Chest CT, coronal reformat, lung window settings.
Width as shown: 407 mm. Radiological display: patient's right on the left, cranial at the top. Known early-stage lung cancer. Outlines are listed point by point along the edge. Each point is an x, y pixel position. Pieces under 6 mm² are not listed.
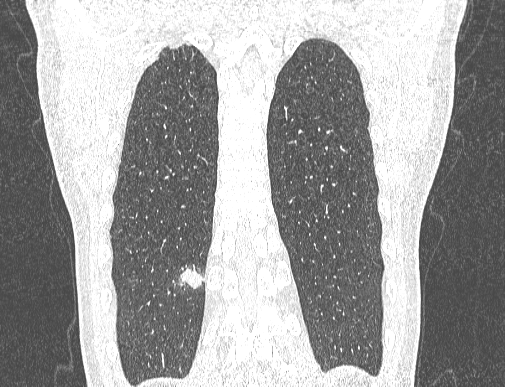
Solid lesion within the lower right lung, about 26 x 22 mm in this plane. Its edge follows (188, 264) (191, 265) (192, 271) (195, 267) (200, 271) (203, 279) (202, 287) (200, 285) (199, 288) (194, 289) (189, 287) (187, 283) (183, 284) (183, 288) (180, 288) (179, 285) (178, 287) (175, 285) (174, 275) (182, 274) (186, 268) (186, 265). This is the known early-stage lung cancer.